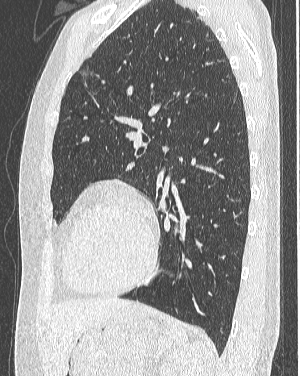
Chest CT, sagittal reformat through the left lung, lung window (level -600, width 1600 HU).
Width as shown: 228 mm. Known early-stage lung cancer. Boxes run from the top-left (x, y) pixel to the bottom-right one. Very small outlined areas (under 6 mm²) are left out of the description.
There is a pure ground-glass nodule within the upper left lung, with aerated lung around it, anteriorly, measuring about 15 x 12 mm on this plane. Location on the image: (79, 68) to (92, 85). This is the known early-stage lung cancer.